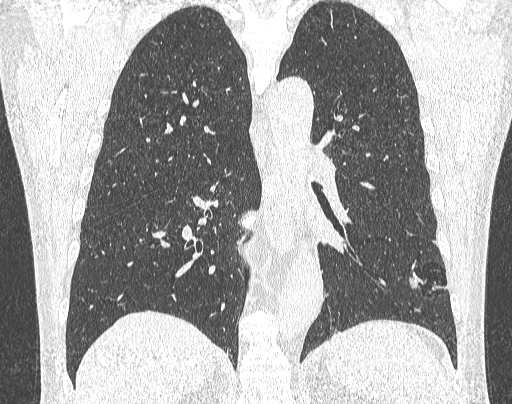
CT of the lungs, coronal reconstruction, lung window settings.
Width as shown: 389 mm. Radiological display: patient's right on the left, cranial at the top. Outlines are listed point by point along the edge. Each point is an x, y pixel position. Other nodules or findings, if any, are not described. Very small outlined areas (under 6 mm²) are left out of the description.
Description: There is a mass within the lower left lung, measuring about 3.3 x 2.9 cm on this plane. Its edge follows (432, 259) (436, 259) (438, 263) (443, 263) (444, 275) (448, 279) (448, 282) (443, 286) (441, 293) (436, 298) (434, 296) (432, 298) (431, 296) (427, 296) (425, 294) (415, 293) (409, 287) (411, 271) (415, 267) (419, 269) (423, 263) (428, 263).
Summary: Concerning for primary lung cancer.